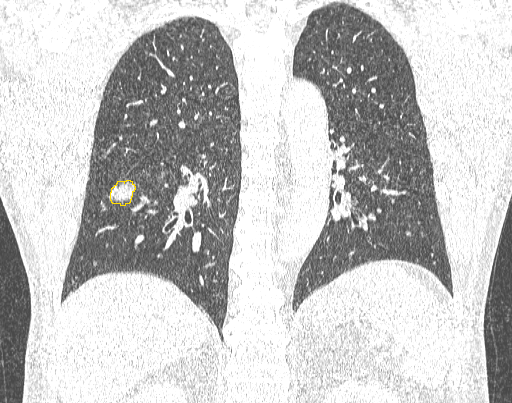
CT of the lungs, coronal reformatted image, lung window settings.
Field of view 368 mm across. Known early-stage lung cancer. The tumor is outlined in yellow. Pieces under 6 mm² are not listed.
On this image: There is a solid nodule in the right lung, surrounded by aerated lung, measuring about 2.0 x 1.6 cm on this plane.
Summary: In keeping with the known early-stage lung cancer.